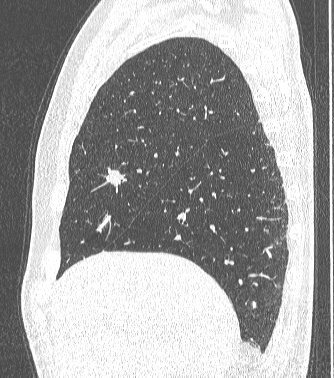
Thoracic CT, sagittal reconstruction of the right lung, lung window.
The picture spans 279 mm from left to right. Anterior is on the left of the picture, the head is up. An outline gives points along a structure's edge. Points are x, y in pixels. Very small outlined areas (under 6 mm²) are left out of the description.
Findings: Solid nodule in the mid right lung, surrounded by aerated lung, toward the front, about 20 x 15 mm in this plane. Its outline runs through (111, 169) (119, 170) (120, 173) (124, 174) (127, 181) (124, 184) (122, 182) (121, 185) (119, 186) (113, 185) (112, 182) (110, 184) (105, 179) (105, 176) (108, 174) (108, 171).
Conclusion: Primary lung cancer should be considered.